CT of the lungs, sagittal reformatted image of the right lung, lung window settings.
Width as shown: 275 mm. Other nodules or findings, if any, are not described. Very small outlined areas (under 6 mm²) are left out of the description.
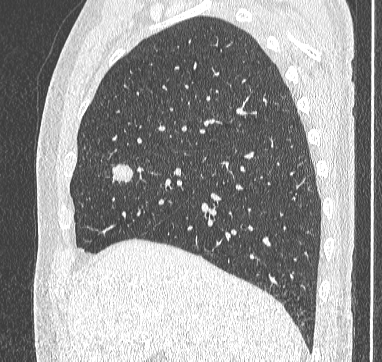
- Findings: A solid nodule is seen within the mid right lung, with aerated lung around it, toward the front; it measures about 1.8 x 1.7 cm here.
- Impression: Suspicious for primary lung cancer.